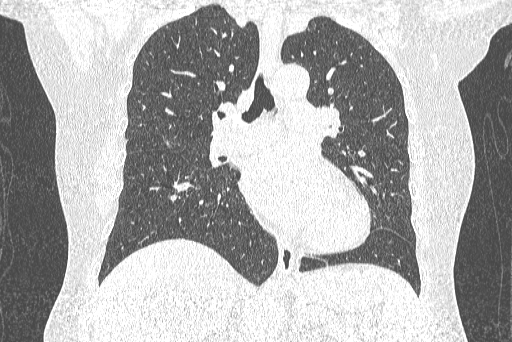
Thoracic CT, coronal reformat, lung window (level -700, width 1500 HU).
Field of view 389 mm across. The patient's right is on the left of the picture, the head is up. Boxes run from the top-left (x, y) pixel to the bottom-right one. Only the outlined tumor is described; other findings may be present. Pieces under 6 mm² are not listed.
Description: There is a nodule in the mid right lung, surrounded by aerated lung, measuring about 6 by 4 mm on this plane. Only the margin of the tumor lies in this plane. Location on the image: (164, 140) to (168, 146).